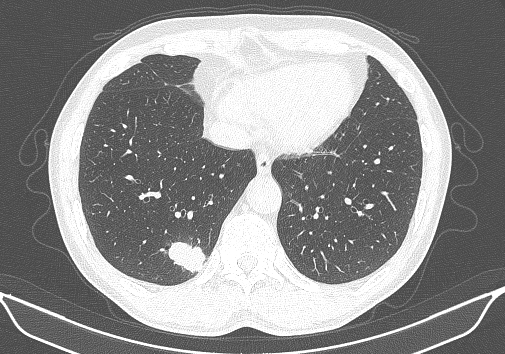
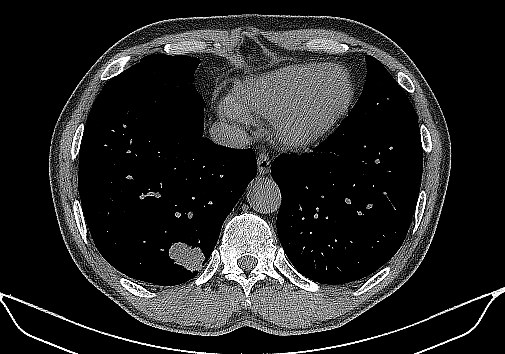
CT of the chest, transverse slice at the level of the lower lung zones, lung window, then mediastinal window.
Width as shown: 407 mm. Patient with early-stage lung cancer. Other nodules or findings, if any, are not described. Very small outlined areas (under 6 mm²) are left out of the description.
FINDINGS: A solid mass is seen in the lower right lung, toward the back; it measures about 33 by 24 mm here. It has a median attenuation of about 20 HU.
Conclusion: In keeping with the known early-stage lung cancer.